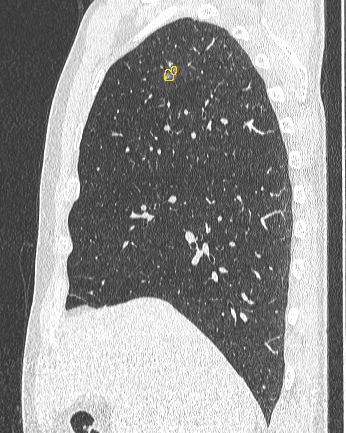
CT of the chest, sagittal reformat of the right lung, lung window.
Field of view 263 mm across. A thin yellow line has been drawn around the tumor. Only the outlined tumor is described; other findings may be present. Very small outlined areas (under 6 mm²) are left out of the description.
Findings: The outlined tumor is cut in two separate parts on this plane. The tumor lies in the upper right lung, surrounded by aerated lung. Part 1 measures about 8 x 6 mm. Part 2 measures about 5 x 3 mm. Only the margin of the tumor lies in this plane.